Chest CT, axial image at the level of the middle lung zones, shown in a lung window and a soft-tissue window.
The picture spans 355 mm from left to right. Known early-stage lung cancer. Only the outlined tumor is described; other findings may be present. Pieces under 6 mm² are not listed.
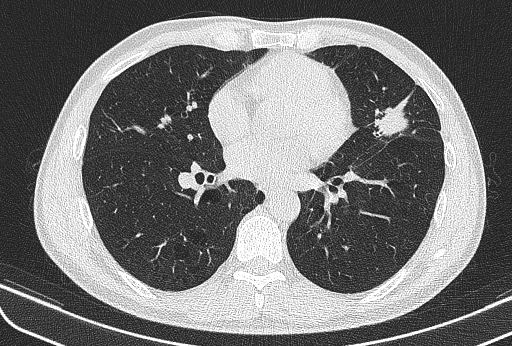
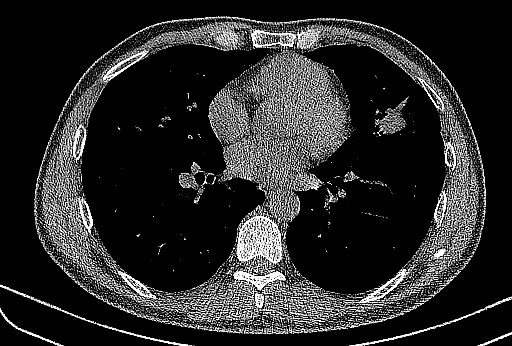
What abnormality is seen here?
There is a solid lesion within the mid left lung, with aerated lung around it, measuring about 25 by 23 mm on this slice. In keeping with the known early-stage lung cancer.